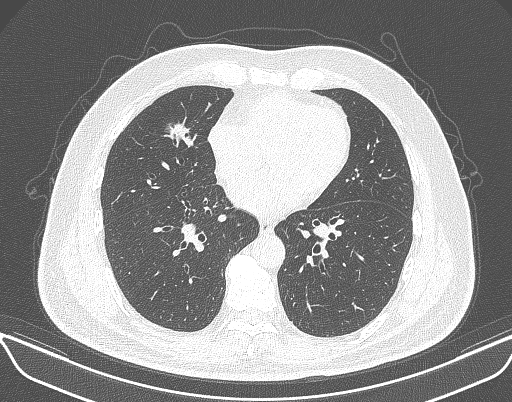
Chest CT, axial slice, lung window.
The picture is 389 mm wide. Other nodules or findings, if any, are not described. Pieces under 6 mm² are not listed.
Findings: There is a nodule within the right lung, with aerated lung around it, anteriorly, measuring about 2.2 x 1.8 cm on this slice.
IMPRESSION: Concerning for primary lung cancer.